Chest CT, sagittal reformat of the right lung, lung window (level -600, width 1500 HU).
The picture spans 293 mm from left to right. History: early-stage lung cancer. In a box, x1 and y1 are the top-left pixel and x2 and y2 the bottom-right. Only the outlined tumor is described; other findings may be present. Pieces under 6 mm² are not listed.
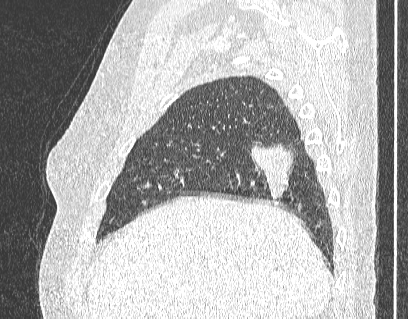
On this image: A solid mass is seen within the right lung, with aerated lung around it, posteriorly; it measures about 42 x 30 mm here. Position: x1=250 y1=145 x2=292 y2=194.
Impression: In keeping with the known early-stage lung cancer.